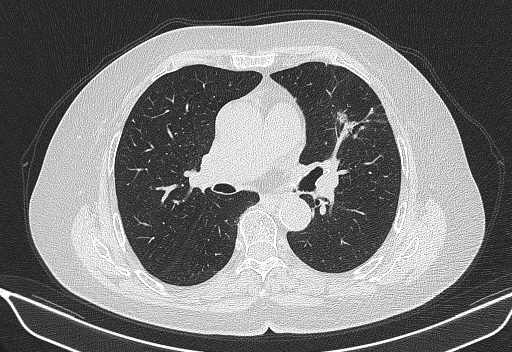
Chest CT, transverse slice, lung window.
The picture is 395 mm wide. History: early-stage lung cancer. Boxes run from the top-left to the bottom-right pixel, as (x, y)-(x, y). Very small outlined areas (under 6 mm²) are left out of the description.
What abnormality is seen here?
Solid nodule within the mid left lung, with aerated lung around it, anteriorly, about 22 by 12 mm in this plane. This is the known early-stage lung cancer.
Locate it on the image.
Position: (336, 109)-(352, 136).